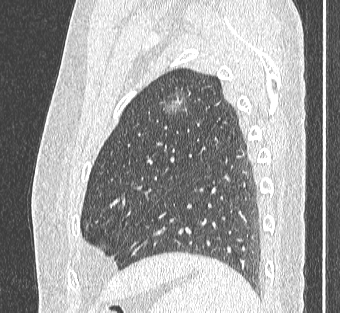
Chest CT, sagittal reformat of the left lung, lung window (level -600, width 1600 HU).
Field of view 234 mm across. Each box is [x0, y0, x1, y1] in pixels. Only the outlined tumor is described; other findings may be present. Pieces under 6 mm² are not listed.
Nodule in the left lung, surrounded by aerated lung, about 21 by 17 mm in this plane. Its bounding box is [163, 90, 189, 117]. Suspicious for primary lung cancer.